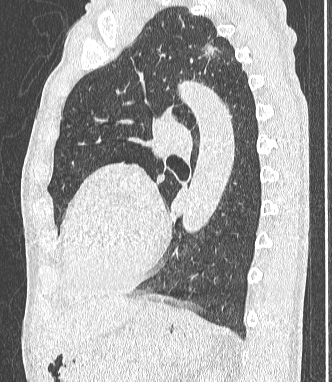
Chest CT, sagittal reformat through the left lung, lung window (level -600, width 1600 HU).
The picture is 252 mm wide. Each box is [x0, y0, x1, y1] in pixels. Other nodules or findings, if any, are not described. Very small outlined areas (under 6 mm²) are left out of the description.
{"findings": "A solid nodule is seen in the upper left lung, surrounded by aerated lung; it measures about 14 by 12 mm here.", "position": "It lies within [202, 41, 217, 57].", "impression": "Suspicious for primary lung cancer."}